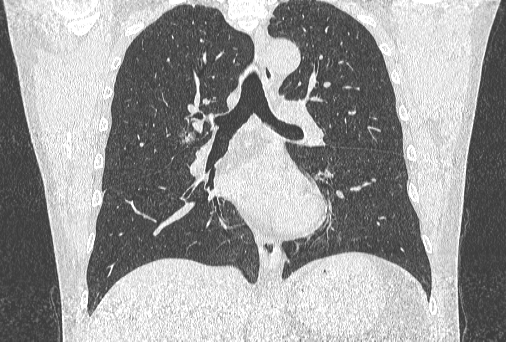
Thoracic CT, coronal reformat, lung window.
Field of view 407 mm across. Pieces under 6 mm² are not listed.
{"findings": "A nodule is seen within the mid right lung, with aerated lung around it; it measures about 16 x 14 mm here.", "impression": "Suspicious for primary lung cancer."}